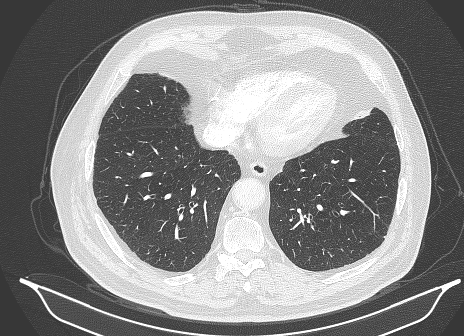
Thoracic CT, series of 4 axial images, cranial to caudal, lung window.
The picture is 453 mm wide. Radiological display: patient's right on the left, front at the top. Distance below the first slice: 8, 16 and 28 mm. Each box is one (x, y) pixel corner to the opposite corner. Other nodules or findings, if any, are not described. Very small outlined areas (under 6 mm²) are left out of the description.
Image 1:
This slice shows a lesion within the lower left lung, with aerated lung around it, posteriorly, about 7 by 7 mm. The tumor is larger on the slices below. It lies within (330, 252) to (335, 257).
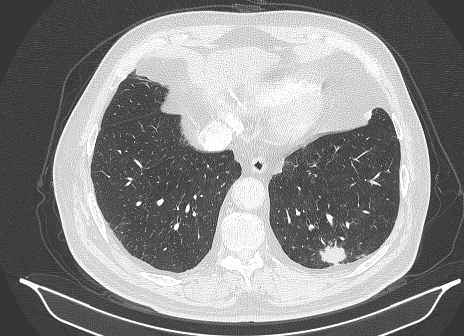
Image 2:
There is a solid lesion in the lower left lung, posteriorly, measuring about 29 by 23 mm on this slice. It lies within (318, 241) to (346, 263).
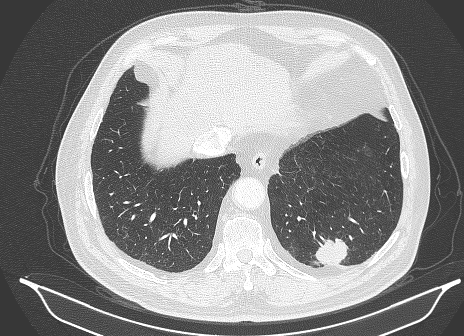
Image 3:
This slice shows a solid mass in the lower left lung, posteriorly, about 34 x 29 mm. Position: (316, 239) to (347, 267).
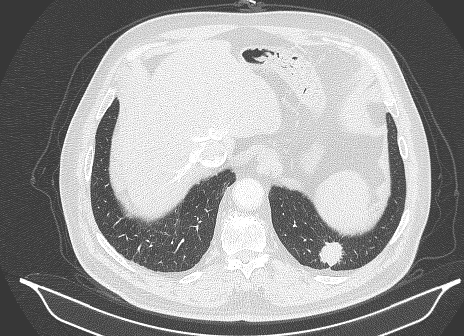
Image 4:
There is a solid lesion within the lower left lung, with aerated lung around it, toward the back, measuring about 29 x 25 mm on this slice. It lies within (318, 240) to (346, 266).
IMPRESSION: Solid mass measuring 34 x 29 mm on its widest slice and 36 mm from top to bottom, volume about 17 mL. Suspicious for primary lung cancer.